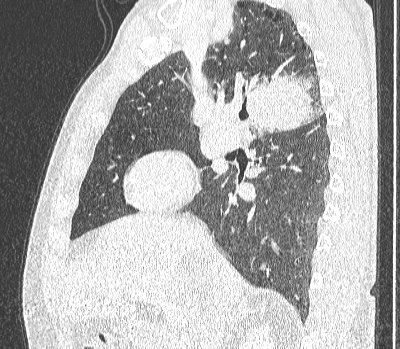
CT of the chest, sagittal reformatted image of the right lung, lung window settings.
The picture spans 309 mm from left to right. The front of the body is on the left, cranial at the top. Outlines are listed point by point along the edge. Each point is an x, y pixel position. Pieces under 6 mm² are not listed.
- Findings: A solid mass is seen within the right lung, posteriorly; it measures about 58 x 53 mm here.
- Position: 278,73 294,73 305,79 310,97 309,104 313,112 304,119 302,125 295,126 290,135 272,133 269,129 261,134 257,129 251,129 247,123 250,110 247,84 267,82.
- Impression: Concerning for primary lung cancer.